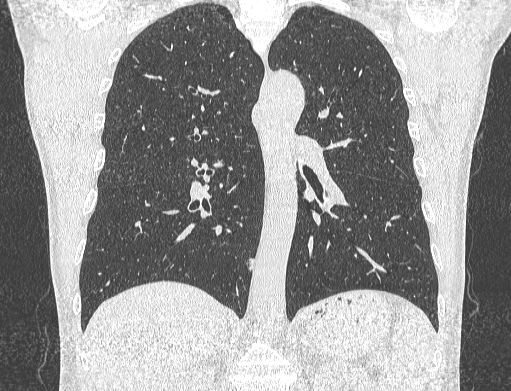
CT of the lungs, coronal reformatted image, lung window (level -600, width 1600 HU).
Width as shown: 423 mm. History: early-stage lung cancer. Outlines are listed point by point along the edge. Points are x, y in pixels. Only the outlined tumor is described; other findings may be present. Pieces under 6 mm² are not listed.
Findings: This plane shows a nodule within the lower right lung, about 1.4 x 1.1 cm. Its edge follows 252,256 253,256 253,260 256,262 256,266 251,268 249,271 248,269 244,267 244,264 246,263 247,260 251,261.
IMPRESSION: In keeping with the known early-stage lung cancer.